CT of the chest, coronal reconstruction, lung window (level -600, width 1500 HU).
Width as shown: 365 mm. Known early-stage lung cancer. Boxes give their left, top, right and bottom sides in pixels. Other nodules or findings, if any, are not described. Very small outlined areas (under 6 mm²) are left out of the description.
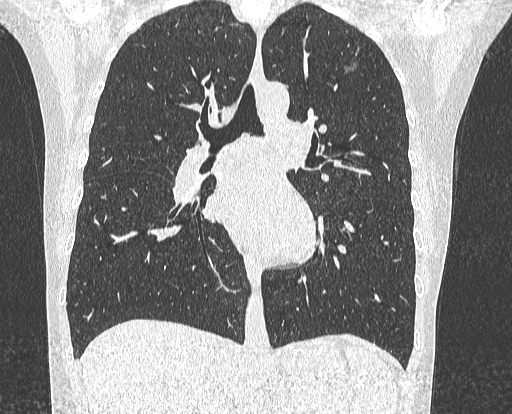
A nodule is seen within the upper left lung, with aerated lung around it; it measures about 10 by 8 mm here. Position: left=345, top=62, right=357, bottom=72. This is the known early-stage lung cancer.